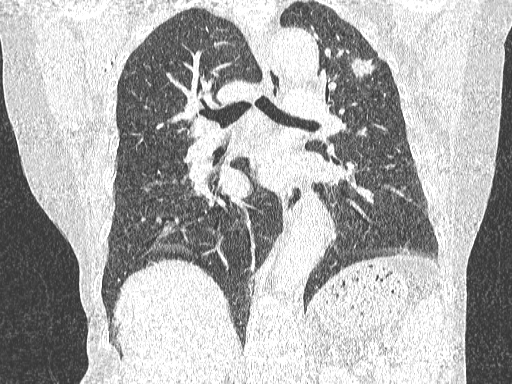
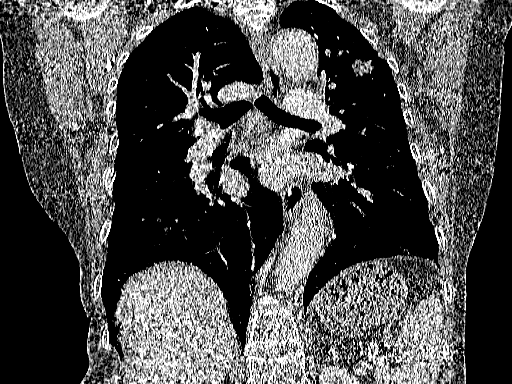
Thoracic CT, coronal reformatted image, shown in a lung window and a soft-tissue window.
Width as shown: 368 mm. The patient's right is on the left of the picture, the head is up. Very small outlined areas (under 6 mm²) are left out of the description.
This plane shows a solid nodule within the upper left lung, with aerated lung around it, about 2.0 x 1.6 cm. Concerning for primary lung cancer.